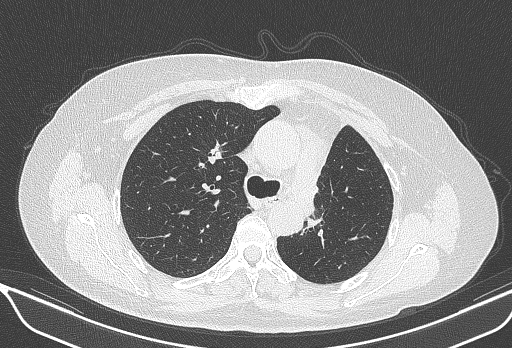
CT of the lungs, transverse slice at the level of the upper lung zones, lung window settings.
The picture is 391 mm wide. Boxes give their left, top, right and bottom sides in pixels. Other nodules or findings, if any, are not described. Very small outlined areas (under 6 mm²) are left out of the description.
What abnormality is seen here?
Two separate areas of tumor are outlined on this slice. The tumor lies in the upper right lung, toward the front. Part 1 measures about 17 x 10 mm. Part 2 measures about 10 by 6 mm. Concerning for primary lung cancer.
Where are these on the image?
Part 1. Position: left=207, top=141, right=219, bottom=161. Part 2. Location on the image: left=199, top=153, right=206, bottom=165.